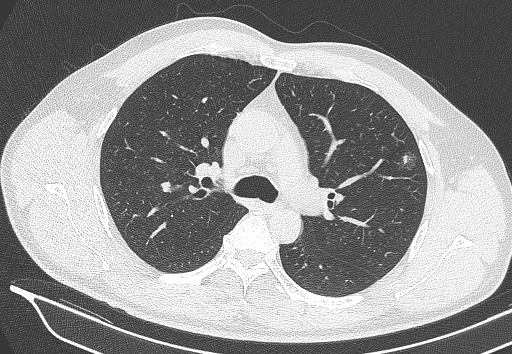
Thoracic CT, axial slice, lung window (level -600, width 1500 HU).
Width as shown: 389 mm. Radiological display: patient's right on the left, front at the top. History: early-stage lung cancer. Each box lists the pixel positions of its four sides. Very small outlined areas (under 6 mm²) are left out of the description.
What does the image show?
There is a nodule in the left lung, surrounded by aerated lung, measuring about 15 by 12 mm on this slice. In keeping with the known early-stage lung cancer.
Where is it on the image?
Its bounding box is left=399, top=151, right=415, bottom=168.